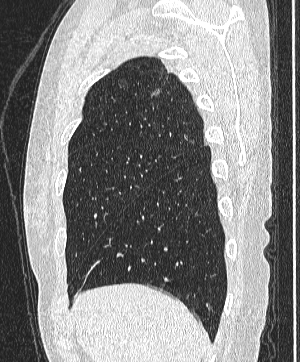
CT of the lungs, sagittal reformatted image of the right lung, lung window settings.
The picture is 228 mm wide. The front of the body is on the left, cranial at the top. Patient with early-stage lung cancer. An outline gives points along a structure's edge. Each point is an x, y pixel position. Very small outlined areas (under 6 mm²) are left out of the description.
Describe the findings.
A nodule is seen in the upper right lung, surrounded by aerated lung; it measures about 2.3 x 1.1 cm here. In keeping with the known early-stage lung cancer.
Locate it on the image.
Its edge follows (159, 66) (161, 66) (163, 78) (164, 79) (165, 76) (167, 76) (167, 78) (169, 79) (169, 83) (167, 90) (165, 90) (163, 78) (161, 82) (160, 94) (155, 95) (154, 91) (159, 89) (159, 82) (157, 78).